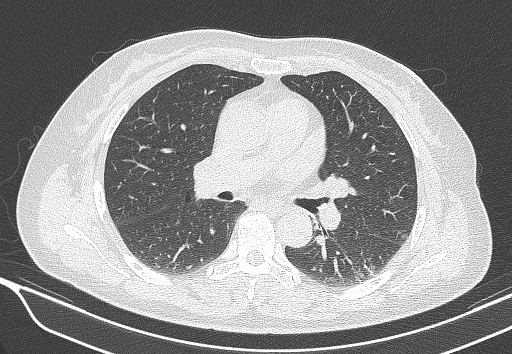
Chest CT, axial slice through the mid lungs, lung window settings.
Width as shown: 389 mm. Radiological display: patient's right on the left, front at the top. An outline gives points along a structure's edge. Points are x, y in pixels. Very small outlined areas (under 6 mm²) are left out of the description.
Description: A nodule is seen in the mid left lung, posteriorly; it measures about 12 by 9 mm here. Its edge follows 355,264 360,265 362,267 360,271 362,275 360,277 357,276 350,269 350,267.
IMPRESSION: Primary lung cancer should be considered.